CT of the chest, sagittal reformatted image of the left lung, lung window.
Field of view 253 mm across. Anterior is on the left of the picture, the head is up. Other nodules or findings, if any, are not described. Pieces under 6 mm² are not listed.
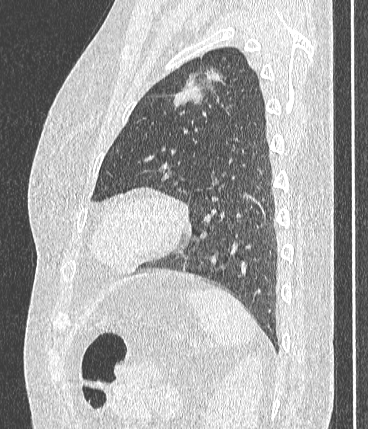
{"findings": "Mass within the upper left lung, with aerated lung around it, about 4.0 x 2.2 cm in this plane.", "impression": "Suspicious for primary lung cancer."}